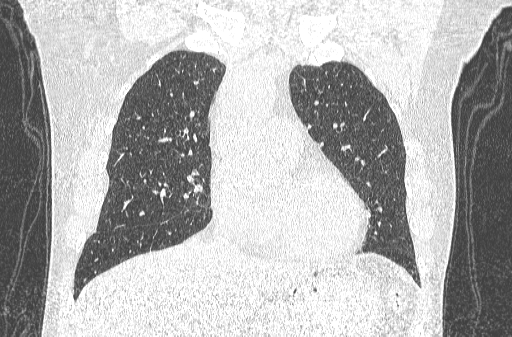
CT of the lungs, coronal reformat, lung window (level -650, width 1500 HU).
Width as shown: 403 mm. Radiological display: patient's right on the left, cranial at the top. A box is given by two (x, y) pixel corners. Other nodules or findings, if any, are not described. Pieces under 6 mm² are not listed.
On this image: There is a nodule in the upper right lung, surrounded by aerated lung, measuring about 7 by 3 mm on this plane. Only the margin of the tumor lies in this plane. It lies within (196, 78)-(204, 80).